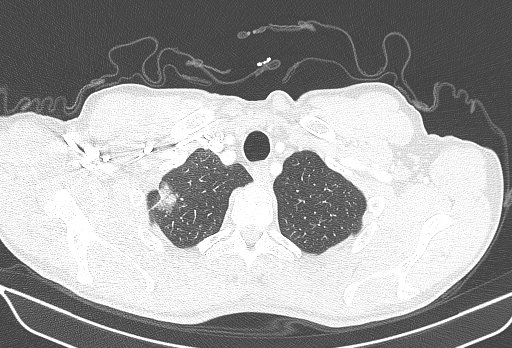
Chest CT, axial image, lung window (level -650, width 1500 HU).
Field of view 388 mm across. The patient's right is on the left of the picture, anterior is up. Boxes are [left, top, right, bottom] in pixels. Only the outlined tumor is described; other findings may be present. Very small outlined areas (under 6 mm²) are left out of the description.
On this image: Lesion in the upper right lung, surrounded by aerated lung, about 27 by 22 mm in this plane. Location on the image: [153, 180, 180, 214].
Summary: Concerning for primary lung cancer.